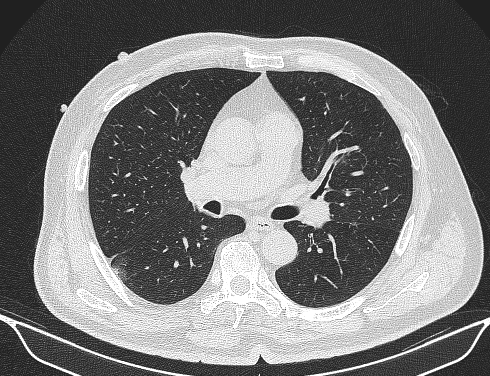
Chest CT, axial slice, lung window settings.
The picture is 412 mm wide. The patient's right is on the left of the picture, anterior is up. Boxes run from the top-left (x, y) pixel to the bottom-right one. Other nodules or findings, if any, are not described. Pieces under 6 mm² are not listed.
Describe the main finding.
There is a lesion within the mid right lung, toward the back, measuring about 16 by 8 mm on this slice. This slice lies near the upper end of the tumor.
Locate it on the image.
Location on the image: (117, 262) to (126, 278).